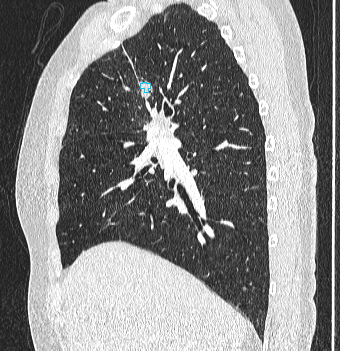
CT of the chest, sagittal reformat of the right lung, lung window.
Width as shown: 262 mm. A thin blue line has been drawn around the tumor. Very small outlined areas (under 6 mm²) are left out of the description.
Findings: Lesion within the upper right lung, about 8 x 7 mm in this plane. This plane passes near the tumor's edge.